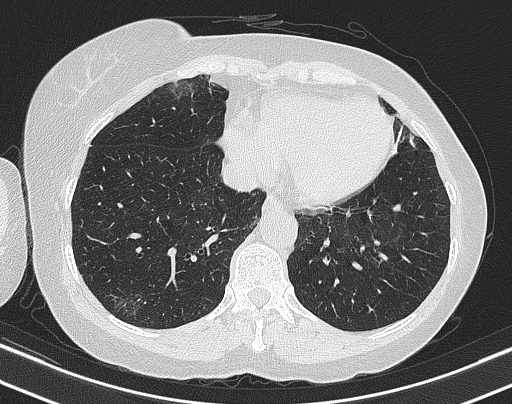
CT of the chest, series of 5 axial images, cranial to caudal, lung window (level -500, width 1400 HU).
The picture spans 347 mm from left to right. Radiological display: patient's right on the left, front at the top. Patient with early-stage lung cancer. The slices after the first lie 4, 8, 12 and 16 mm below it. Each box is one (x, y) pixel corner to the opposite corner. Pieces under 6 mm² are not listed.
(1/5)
There is a ground-glass nodule within the lower right lung, with aerated lung around it, posteriorly, measuring about 1.8 x 1.6 cm on this slice. It lies within (119, 294) to (141, 318).
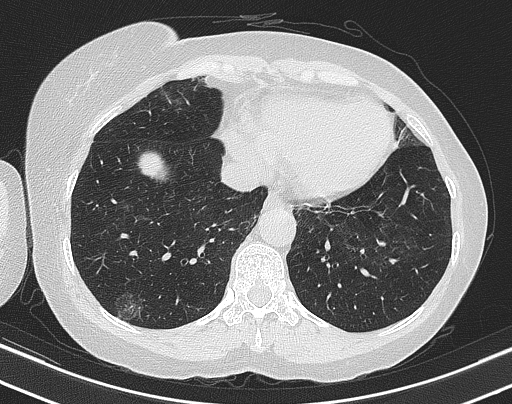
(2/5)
A ground-glass nodule is seen within the lower right lung, toward the back; it measures about 2.1 x 1.9 cm here. Its bounding box is (115, 292) to (141, 320).
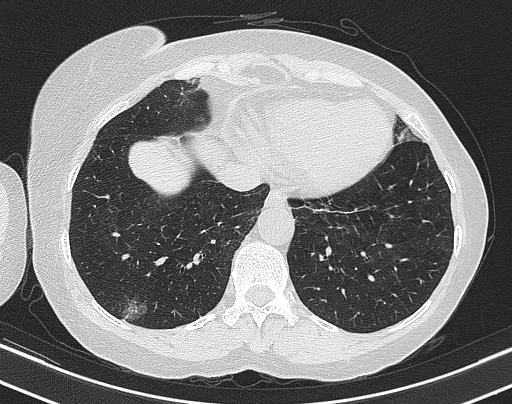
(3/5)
Pure ground-glass nodule in the lower right lung, toward the back, about 19 by 18 mm in this plane. Location on the image: (119, 296) to (146, 320).
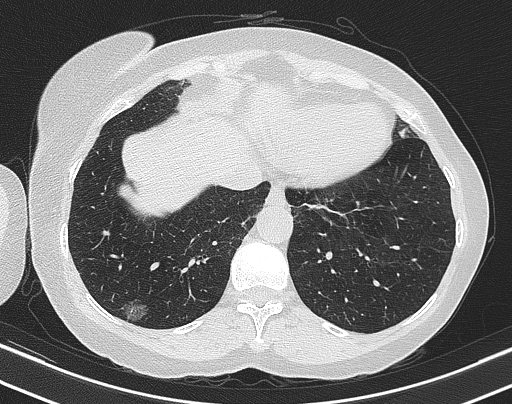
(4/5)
There is a ground-glass nodule in the lower right lung, toward the back, measuring about 17 x 14 mm on this slice. Location on the image: (122, 302) to (146, 321).
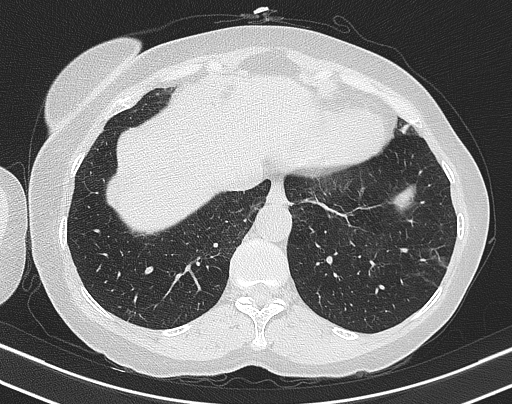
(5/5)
A nodule is seen within the lower right lung, with aerated lung around it, toward the back; it measures about 9 x 6 mm here. The tumor is larger on the slices above. Position: (129, 307) to (139, 316).
Impression: Pure ground-glass nodule measuring 21 x 19 mm on its widest slice and 22 mm from top to bottom, volume about 3.8 mL. This is the known early-stage lung cancer.